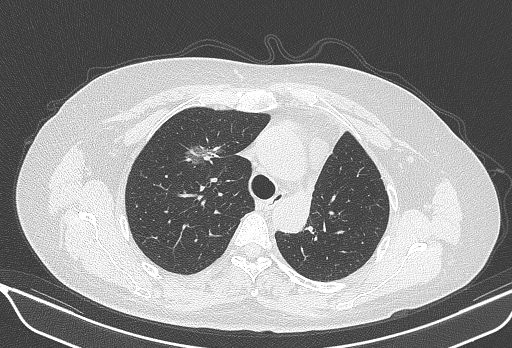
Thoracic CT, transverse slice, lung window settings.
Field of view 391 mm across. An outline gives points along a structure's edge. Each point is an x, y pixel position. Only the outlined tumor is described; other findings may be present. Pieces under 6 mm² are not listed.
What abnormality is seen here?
A nodule is seen in the upper right lung, surrounded by aerated lung, anteriorly; it measures about 2.5 x 1.6 cm here. Primary lung cancer should be considered.
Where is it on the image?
Its outline runs through (201, 144) (205, 148) (207, 146) (209, 147) (212, 146) (214, 148) (211, 152) (213, 156) (212, 159) (208, 160) (205, 164) (199, 162) (196, 165) (193, 164) (192, 162) (186, 161) (183, 156) (184, 152) (189, 148) (199, 146).